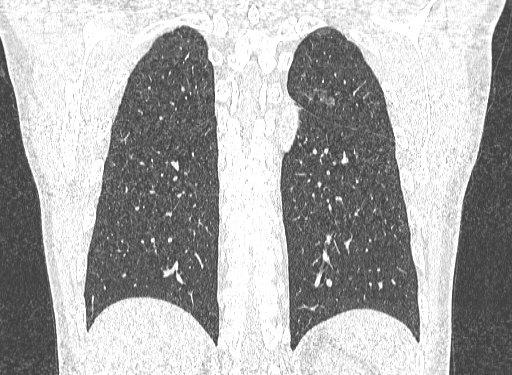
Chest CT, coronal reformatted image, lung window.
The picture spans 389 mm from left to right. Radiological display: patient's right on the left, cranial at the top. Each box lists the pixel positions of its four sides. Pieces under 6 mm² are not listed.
Description: A pure ground-glass nodule is seen within the upper left lung, with aerated lung around it; it measures about 2.1 x 1.3 cm here. Its bounding box is left=310, top=90, right=335, bottom=107.
Summary: Concerning for primary lung cancer.